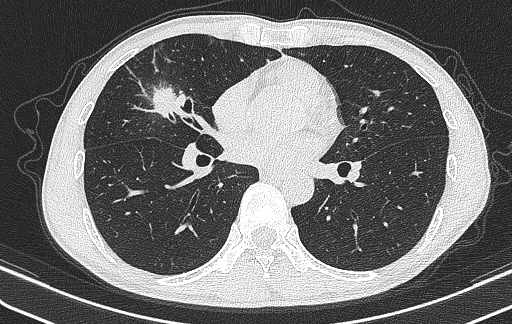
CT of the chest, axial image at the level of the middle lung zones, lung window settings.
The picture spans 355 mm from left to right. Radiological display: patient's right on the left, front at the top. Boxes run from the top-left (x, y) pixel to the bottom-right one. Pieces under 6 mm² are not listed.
Findings: Mass in the mid right lung, surrounded by aerated lung, toward the front, about 3.2 x 2.2 cm in this plane. Position: (144, 80) to (180, 117).
IMPRESSION: Primary lung cancer should be considered.